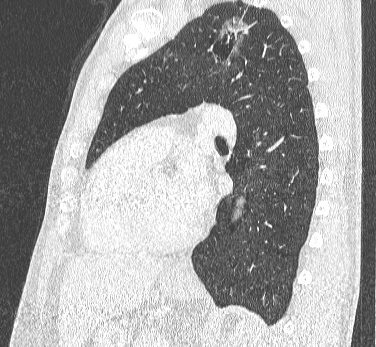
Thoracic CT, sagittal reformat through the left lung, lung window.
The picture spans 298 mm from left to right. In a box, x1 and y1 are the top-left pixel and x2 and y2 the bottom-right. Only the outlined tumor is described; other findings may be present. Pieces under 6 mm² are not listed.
Description: This plane shows a mass in the upper left lung, surrounded by aerated lung, about 4.4 x 2.5 cm. Its bounding box is x1=210 y1=14 x2=249 y2=62.
Conclusion: Primary lung cancer should be considered.